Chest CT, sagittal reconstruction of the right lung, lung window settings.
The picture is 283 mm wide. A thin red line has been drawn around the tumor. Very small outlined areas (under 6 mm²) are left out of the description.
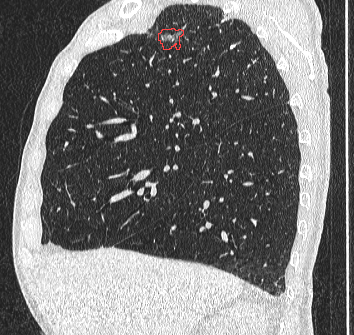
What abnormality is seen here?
Nodule in the upper right lung, surrounded by aerated lung, about 2.1 x 2.0 cm in this plane. Concerning for primary lung cancer.